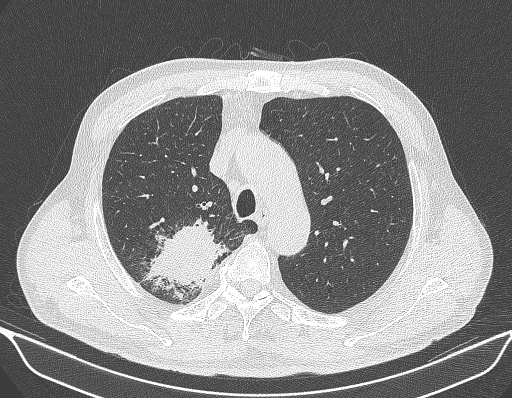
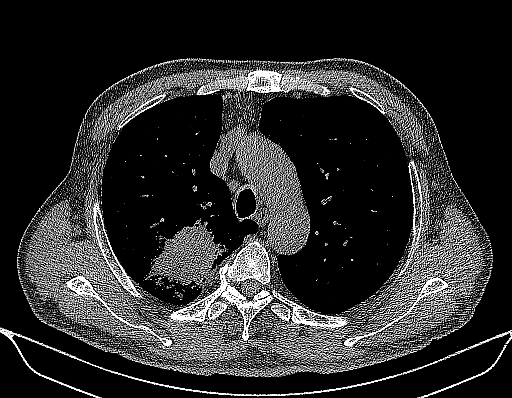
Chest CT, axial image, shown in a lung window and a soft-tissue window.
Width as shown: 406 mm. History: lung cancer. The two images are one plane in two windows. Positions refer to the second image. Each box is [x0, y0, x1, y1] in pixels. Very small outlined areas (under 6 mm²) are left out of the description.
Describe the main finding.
A solid mass is seen within the upper right lung, toward the back; it measures about 64 by 47 mm here. In keeping with the known lung cancer.
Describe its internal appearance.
It has a median density of about 20 HU.
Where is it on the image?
Its bounding box is [146, 225, 221, 288].